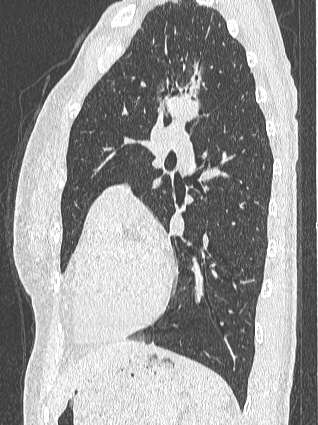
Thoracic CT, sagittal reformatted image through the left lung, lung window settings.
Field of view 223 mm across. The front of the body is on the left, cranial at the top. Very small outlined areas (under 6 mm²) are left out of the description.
This plane shows a mass in the upper left lung, about 35 x 20 mm. Suspicious for primary lung cancer.